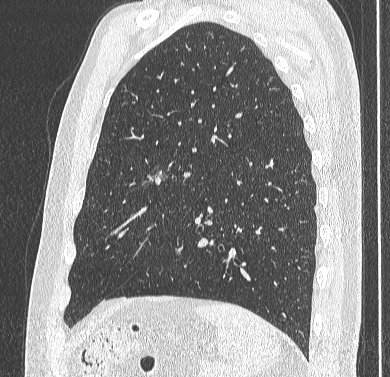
Chest CT, sagittal reformat of the left lung, lung window.
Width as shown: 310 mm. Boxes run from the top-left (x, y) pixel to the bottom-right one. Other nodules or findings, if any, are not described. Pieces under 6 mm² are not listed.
This plane shows a nodule within the mid left lung, with aerated lung around it, about 27 by 15 mm. Location on the image: (142, 166) to (170, 186). Primary lung cancer should be considered.